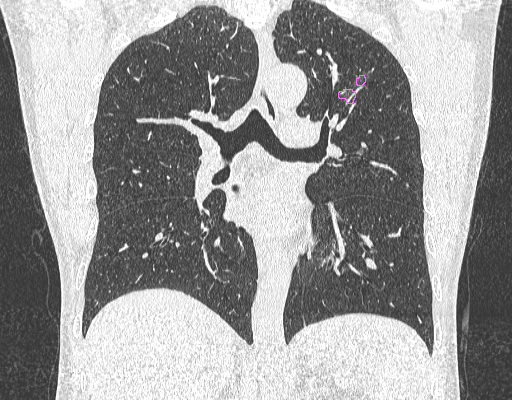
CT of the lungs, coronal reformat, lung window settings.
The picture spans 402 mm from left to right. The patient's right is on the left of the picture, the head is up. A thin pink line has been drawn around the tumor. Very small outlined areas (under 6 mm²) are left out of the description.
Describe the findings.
The outlined tumor is cut in two separate parts on this plane. The tumor lies in the upper left lung, surrounded by aerated lung. Part 1 measures about 1.3 x 1.0 cm. Part 2 measures about 8 by 6 mm. Only the margin of the tumor lies in this plane.